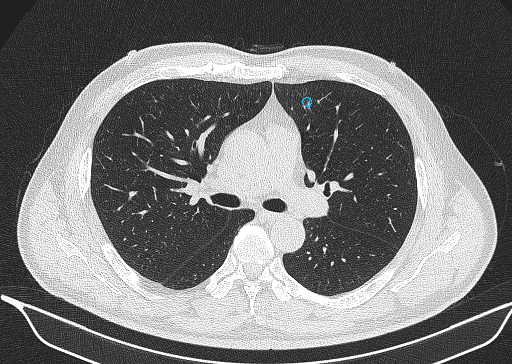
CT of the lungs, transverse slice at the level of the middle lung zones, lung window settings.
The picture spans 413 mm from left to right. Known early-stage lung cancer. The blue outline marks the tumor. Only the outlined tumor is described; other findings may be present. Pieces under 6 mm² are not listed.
Description: Nodule within the mid left lung, with aerated lung around it, toward the front, about 6 x 6 mm in this plane. The tumor is larger on the slices above.